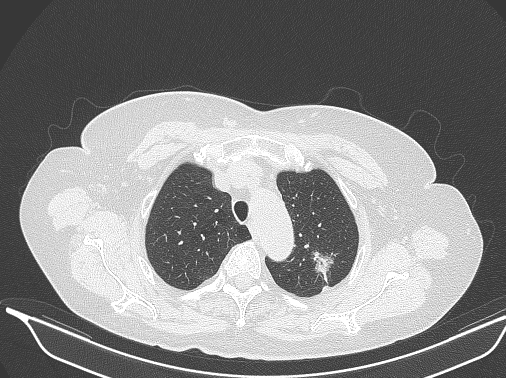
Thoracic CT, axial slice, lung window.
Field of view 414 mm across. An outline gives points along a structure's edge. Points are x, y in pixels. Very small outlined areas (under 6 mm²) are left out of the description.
FINDINGS: This slice shows a nodule within the upper left lung, with aerated lung around it, toward the back, about 26 by 20 mm. Its edge follows (315, 251) (319, 253) (323, 252) (324, 254) (331, 255) (333, 262) (330, 267) (331, 269) (330, 276) (325, 277) (322, 275) (316, 274) (315, 272) (316, 266) (312, 258) (313, 256) (311, 253) (311, 252).
IMPRESSION: Primary lung cancer should be considered.